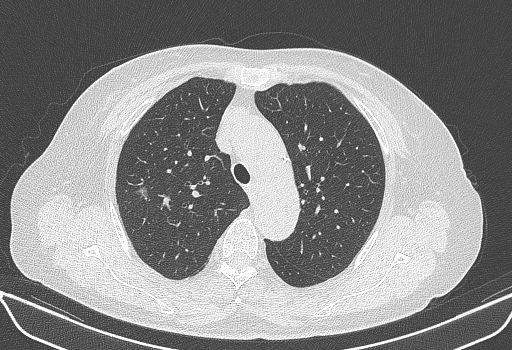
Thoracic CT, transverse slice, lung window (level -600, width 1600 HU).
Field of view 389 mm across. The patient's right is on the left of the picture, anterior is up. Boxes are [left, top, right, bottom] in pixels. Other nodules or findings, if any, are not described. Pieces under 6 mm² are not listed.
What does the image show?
A nodule is seen in the right lung, surrounded by aerated lung; it measures about 12 by 6 mm here. This slice lies near the lower end of the tumor.
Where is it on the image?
Location on the image: [141, 189, 149, 202].